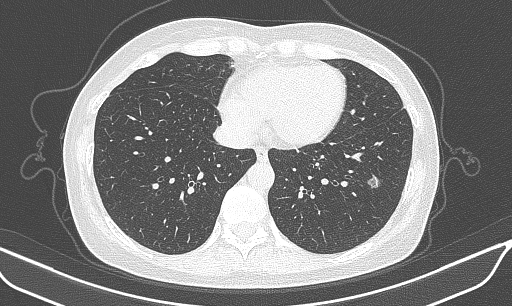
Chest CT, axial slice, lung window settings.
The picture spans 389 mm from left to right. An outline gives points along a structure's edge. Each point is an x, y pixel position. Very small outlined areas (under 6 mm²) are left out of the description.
- Findings: This slice shows a nodule in the lower left lung, surrounded by aerated lung, about 14 by 11 mm.
- Position: Its outline runs through 372,175 381,183 380,187 373,186 368,188 366,186 364,182.
- Impression: Suspicious for primary lung cancer.